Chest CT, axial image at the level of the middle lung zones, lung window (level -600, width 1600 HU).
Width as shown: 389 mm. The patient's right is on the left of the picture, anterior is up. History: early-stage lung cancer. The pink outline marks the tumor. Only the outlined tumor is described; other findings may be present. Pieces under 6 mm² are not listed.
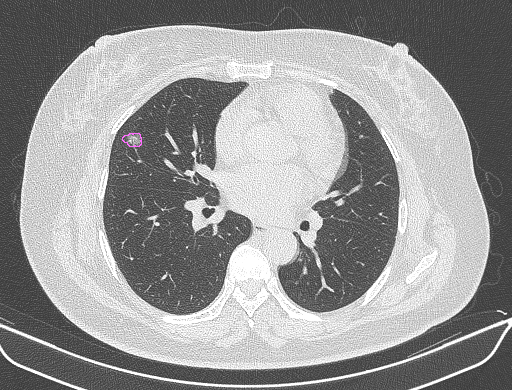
There is a nodule within the mid right lung, with aerated lung around it, anteriorly, measuring about 14 by 10 mm on this slice. This is the known early-stage lung cancer.